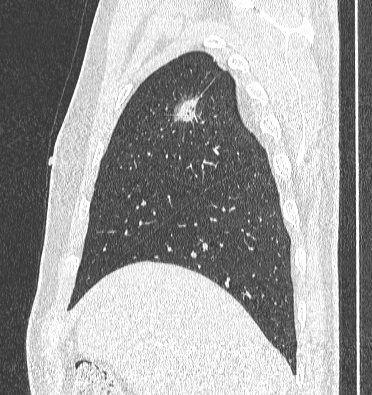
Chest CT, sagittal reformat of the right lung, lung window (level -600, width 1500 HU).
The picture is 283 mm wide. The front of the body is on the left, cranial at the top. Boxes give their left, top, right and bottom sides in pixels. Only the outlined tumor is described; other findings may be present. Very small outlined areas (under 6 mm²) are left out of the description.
Findings: There is a mass in the right lung, surrounded by aerated lung, measuring about 3.0 x 2.8 cm on this plane. Its bounding box is left=173, top=91, right=202, bottom=125.
Conclusion: Suspicious for primary lung cancer.